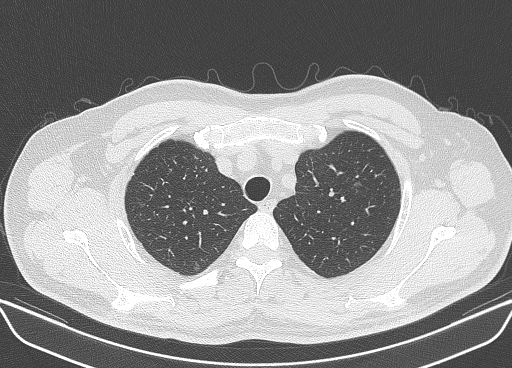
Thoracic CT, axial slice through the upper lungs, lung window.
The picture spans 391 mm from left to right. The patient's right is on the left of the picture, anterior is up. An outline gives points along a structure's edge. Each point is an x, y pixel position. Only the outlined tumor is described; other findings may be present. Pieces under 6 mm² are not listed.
On this image: Nodule within the upper left lung, with aerated lung around it, about 7 by 6 mm in this plane. This slice lies near the lower end of the tumor. Outline: (357, 179) (359, 179) (361, 183) (359, 187) (356, 187) (354, 185).